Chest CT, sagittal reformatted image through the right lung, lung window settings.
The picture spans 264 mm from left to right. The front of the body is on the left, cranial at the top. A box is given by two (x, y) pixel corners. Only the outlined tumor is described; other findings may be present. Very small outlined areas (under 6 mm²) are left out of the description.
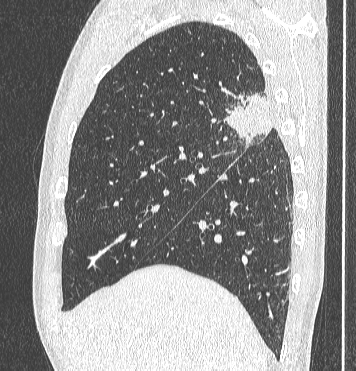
FINDINGS: There is a solid mass in the right lung, posteriorly, measuring about 4.4 x 3.6 cm on this plane. It lies within (227, 93)-(278, 142).
Conclusion: Suspicious for primary lung cancer.